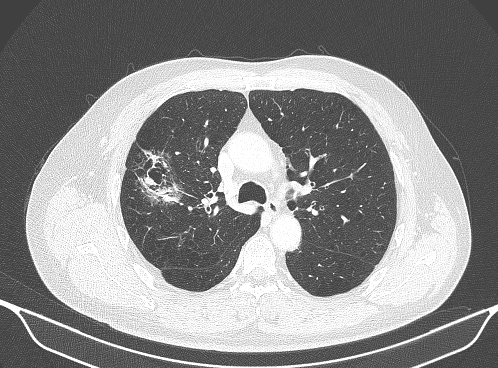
Chest CT, transverse slice, lung window.
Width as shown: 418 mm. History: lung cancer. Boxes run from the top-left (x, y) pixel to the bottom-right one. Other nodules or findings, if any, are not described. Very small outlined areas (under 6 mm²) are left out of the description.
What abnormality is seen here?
A mass is seen within the right lung, with aerated lung around it; it measures about 55 by 41 mm here. This is the known lung cancer.
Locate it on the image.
Position: (132, 148) to (186, 209).